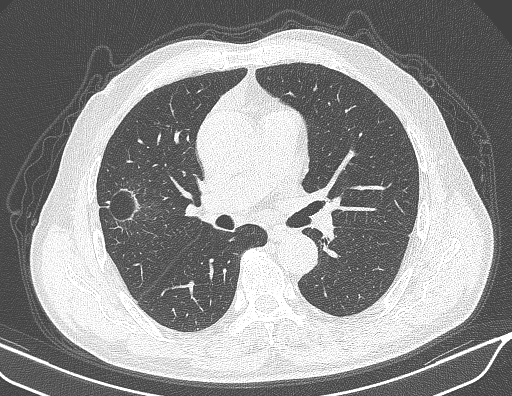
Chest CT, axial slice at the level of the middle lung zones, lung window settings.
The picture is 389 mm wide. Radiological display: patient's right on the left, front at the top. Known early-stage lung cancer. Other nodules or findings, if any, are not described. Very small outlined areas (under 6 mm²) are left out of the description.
Description: Mass in the mid right lung, surrounded by aerated lung, about 31 by 27 mm in this plane.
Impression: This is the known early-stage lung cancer.